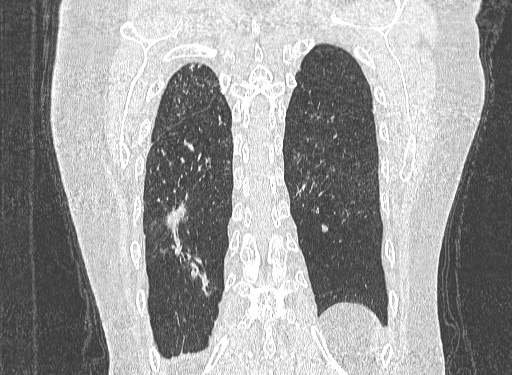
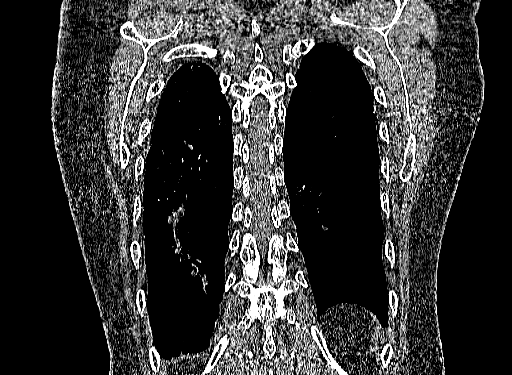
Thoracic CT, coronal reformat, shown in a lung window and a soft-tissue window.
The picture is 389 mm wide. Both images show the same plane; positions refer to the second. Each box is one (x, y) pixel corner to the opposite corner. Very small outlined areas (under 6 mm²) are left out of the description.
- Findings: This plane shows a nodule within the right lung, with aerated lung around it, about 23 x 15 mm.
- Position: Its bounding box is (163, 205) to (185, 232).
- Impression: Concerning for primary lung cancer.